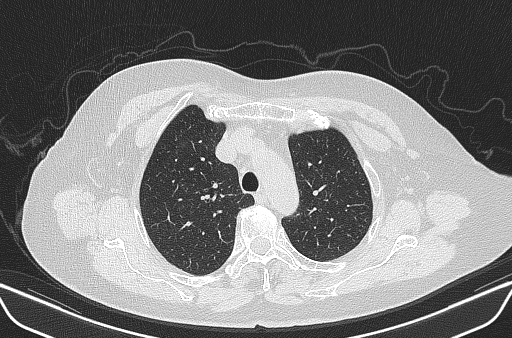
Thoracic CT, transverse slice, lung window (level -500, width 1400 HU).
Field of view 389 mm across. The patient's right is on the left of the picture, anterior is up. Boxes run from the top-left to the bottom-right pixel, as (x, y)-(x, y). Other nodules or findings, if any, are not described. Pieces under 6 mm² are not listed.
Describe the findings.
This slice shows a nodule in the upper right lung, surrounded by aerated lung, toward the front, about 6 by 6 mm. The tumor is larger on the slices below.
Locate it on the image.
Position: (179, 144)-(185, 149).